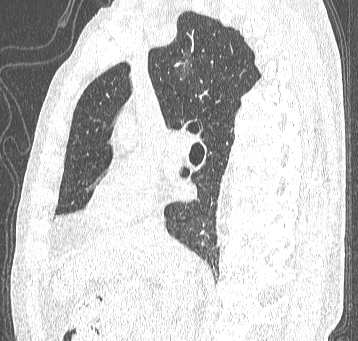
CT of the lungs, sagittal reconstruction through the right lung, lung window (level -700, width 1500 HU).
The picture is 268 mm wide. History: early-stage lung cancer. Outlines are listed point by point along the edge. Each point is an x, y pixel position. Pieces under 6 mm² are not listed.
Ground-glass nodule within the upper right lung, about 26 by 19 mm in this plane. Its outline runs through 187,48 190,48 187,52 191,53 192,61 194,63 192,71 189,72 187,77 180,77 176,79 173,75 173,70 169,62 172,56 175,56 176,53 179,57 182,51 187,51. This is the known early-stage lung cancer.